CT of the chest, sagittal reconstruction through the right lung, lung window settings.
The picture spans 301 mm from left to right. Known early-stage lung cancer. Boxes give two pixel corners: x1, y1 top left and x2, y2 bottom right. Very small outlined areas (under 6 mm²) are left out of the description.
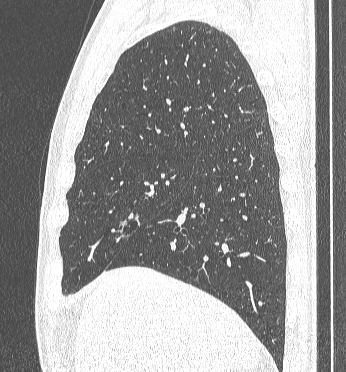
On this image: There is a nodule in the lower right lung, surrounded by aerated lung, measuring about 2.5 x 1.7 cm on this plane. Its bounding box is x1=119 y1=212 x2=140 y2=237.
Impression: This is the known early-stage lung cancer.